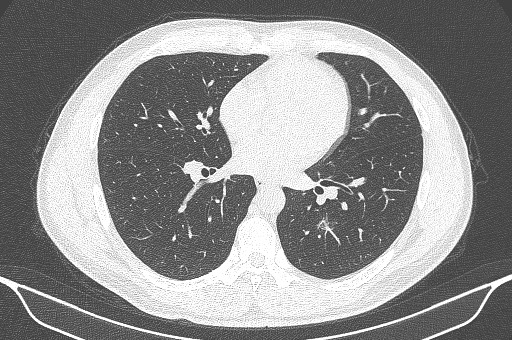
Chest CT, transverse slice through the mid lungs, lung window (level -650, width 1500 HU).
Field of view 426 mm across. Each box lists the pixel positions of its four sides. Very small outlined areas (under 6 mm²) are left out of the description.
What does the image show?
A nodule is seen within the mid left lung, with aerated lung around it, toward the back; it measures about 6 by 4 mm here. This slice lies near the upper end of the tumor.
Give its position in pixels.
Its bounding box is left=319, top=224, right=324, bottom=228.